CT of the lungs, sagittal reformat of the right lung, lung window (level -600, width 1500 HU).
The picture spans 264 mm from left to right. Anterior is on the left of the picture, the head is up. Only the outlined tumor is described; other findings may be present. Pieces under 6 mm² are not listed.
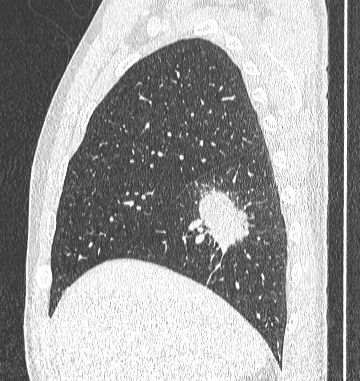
- Findings: There is a solid mass within the right lung, with aerated lung around it, toward the back, measuring about 47 x 32 mm on this plane.
- Impression: Primary lung cancer should be considered.